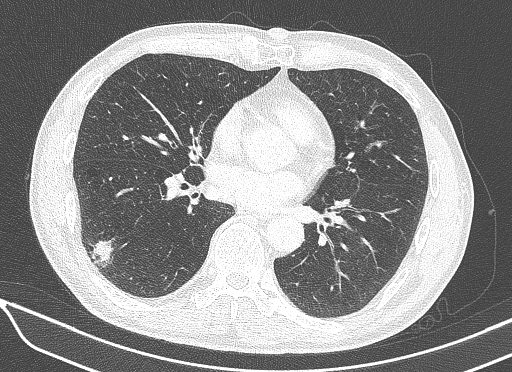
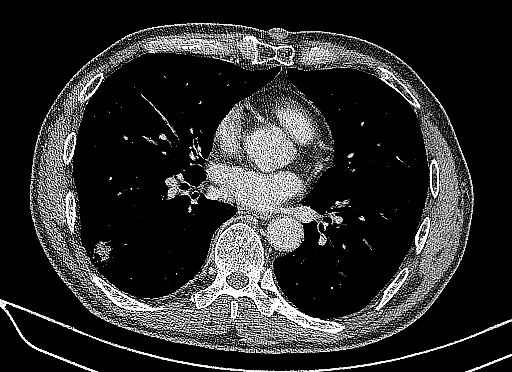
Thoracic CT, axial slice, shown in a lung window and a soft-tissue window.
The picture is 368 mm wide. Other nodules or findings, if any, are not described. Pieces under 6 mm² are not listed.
{"findings": "This slice shows a nodule in the lower right lung, surrounded by aerated lung, toward the back, about 19 x 15 mm.", "impression": "Suspicious for primary lung cancer."}